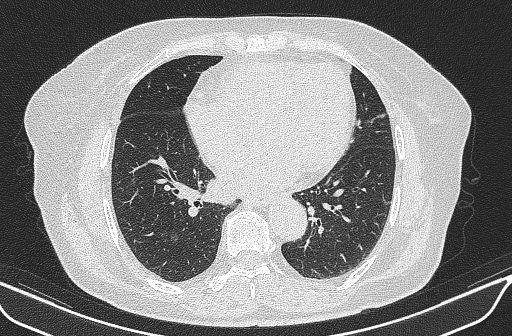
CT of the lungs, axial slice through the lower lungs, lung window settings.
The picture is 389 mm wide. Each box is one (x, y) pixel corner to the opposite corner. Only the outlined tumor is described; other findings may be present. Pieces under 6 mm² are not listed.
FINDINGS: There is a nodule in the lower right lung, surrounded by aerated lung, posteriorly, measuring about 12 by 8 mm on this slice. Its bounding box is (165, 234) to (179, 242).
Conclusion: Primary lung cancer should be considered.